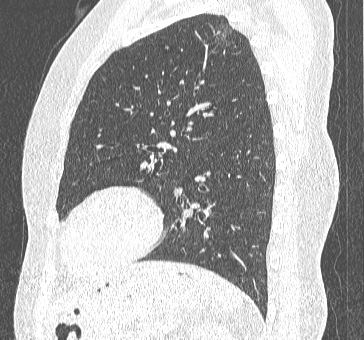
Chest CT, sagittal reformatted image through the left lung, lung window (level -700, width 1500 HU).
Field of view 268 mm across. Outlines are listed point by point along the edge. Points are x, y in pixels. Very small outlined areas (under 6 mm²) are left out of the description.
Pure ground-glass nodule within the upper left lung, about 20 x 18 mm in this plane. Outline: (220, 23) (225, 23) (226, 26) (231, 27) (233, 26) (233, 32) (231, 36) (227, 37) (228, 45) (225, 44) (224, 45) (221, 42) (219, 42) (218, 44) (214, 44) (213, 30) (214, 27) (219, 26). Primary lung cancer should be considered.